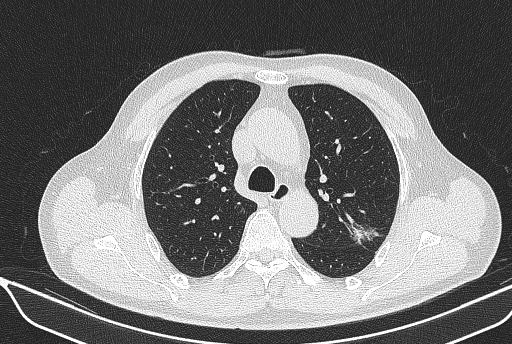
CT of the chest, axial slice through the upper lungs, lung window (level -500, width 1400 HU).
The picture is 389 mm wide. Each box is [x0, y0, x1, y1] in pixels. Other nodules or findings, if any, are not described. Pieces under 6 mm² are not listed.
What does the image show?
This slice shows a nodule within the upper left lung, with aerated lung around it, posteriorly, about 2.3 x 1.9 cm. Suspicious for primary lung cancer.
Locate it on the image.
Position: [350, 221, 378, 246].